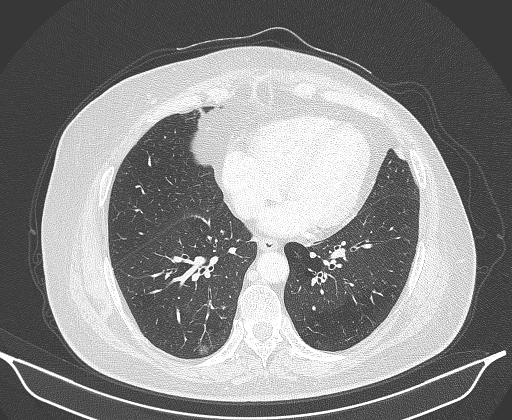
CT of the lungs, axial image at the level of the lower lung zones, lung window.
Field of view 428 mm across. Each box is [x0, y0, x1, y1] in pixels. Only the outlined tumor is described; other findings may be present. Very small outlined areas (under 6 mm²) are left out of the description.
There is a nodule within the lower right lung, posteriorly, measuring about 15 x 11 mm on this slice. This slice lies near the lower end of the tumor. Position: [210, 305, 225, 317].